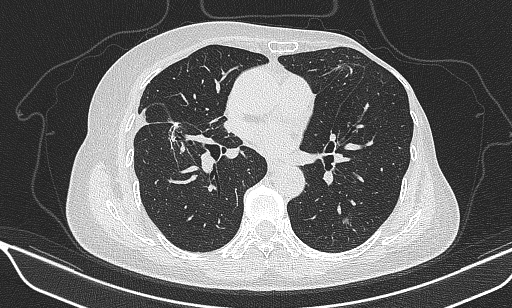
CT of the lungs, 5 axial slices from top to bottom, lung window settings.
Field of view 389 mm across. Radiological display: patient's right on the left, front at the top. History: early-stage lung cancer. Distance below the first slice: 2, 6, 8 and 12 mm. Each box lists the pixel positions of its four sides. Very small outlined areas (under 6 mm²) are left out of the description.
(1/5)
A nodule is seen in the upper left lung, surrounded by aerated lung, posteriorly; it measures about 9 x 8 mm here. The tumor is larger on the slices below. Its bounding box is left=343, top=215, right=353, bottom=225.
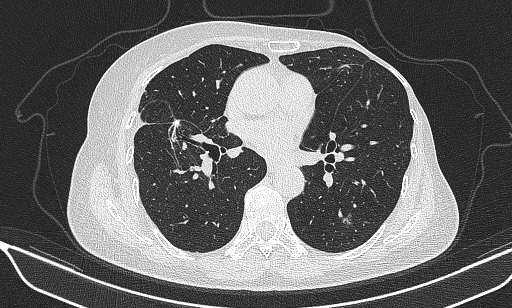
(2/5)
It measures about 10 x 9 mm on this slice. Position: left=343, top=214, right=353, bottom=225.
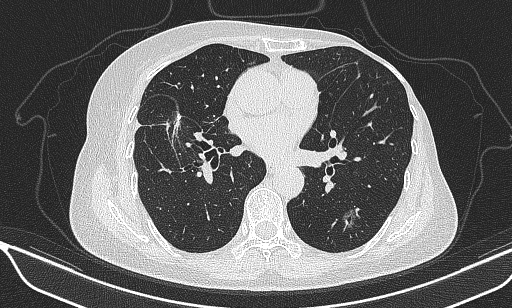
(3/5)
It measures about 16 x 11 mm on this slice. It lies within left=342, top=209, right=355, bottom=229.
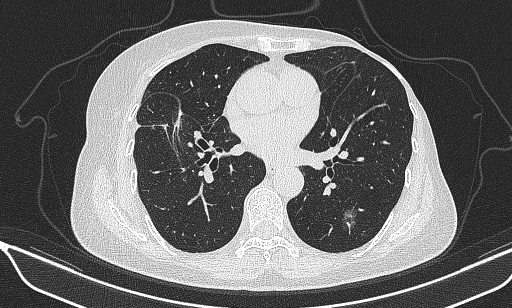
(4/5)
It measures about 1.7 x 1.2 cm on this slice. Location on the image: left=341, top=209, right=356, bottom=229.
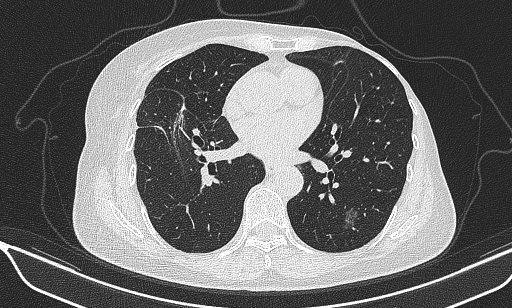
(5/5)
The nodule measures about 16 x 13 mm here. It lies within left=344, top=210, right=357, bottom=228.
Conclusion: The nodule measures 17 by 12 mm at its widest and spans 18 mm craniocaudally. In keeping with the known early-stage lung cancer.